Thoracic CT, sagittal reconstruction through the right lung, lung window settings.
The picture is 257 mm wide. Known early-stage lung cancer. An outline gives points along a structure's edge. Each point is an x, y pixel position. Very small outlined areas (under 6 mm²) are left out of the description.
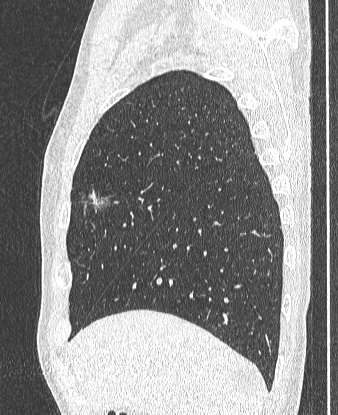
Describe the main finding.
This plane shows a nodule in the mid right lung, surrounded by aerated lung, anteriorly, about 22 by 20 mm. This is the known early-stage lung cancer.
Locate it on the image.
Its outline runs through 92,190 95,190 99,193 102,193 103,195 108,196 109,201 108,206 106,206 104,210 101,210 97,215 93,214 92,208 85,208 84,205 81,203 83,193 90,193.